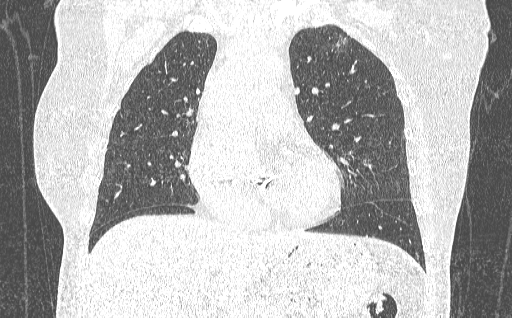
CT of the chest, coronal reconstruction, lung window.
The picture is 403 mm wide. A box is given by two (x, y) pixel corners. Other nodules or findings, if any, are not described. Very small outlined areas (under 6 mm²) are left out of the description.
A nodule is seen within the upper left lung, with aerated lung around it; it measures about 2.0 x 1.8 cm here. Location on the image: (326, 36)-(347, 54). Suspicious for primary lung cancer.